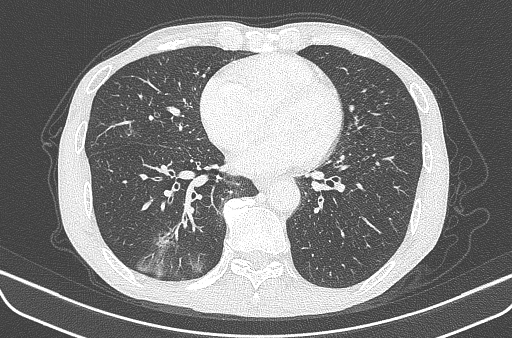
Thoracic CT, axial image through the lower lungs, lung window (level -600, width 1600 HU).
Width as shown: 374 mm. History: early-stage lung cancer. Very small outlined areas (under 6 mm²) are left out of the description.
Mass within the lower right lung, with aerated lung around it, toward the back, about 37 by 19 mm in this plane. In keeping with the known early-stage lung cancer.